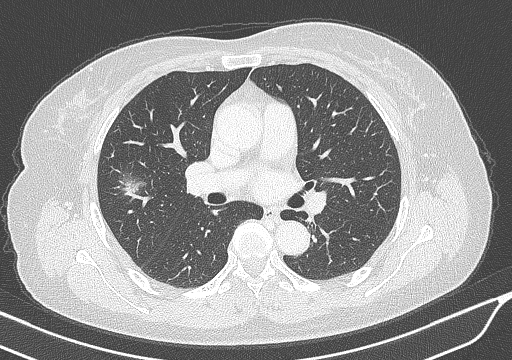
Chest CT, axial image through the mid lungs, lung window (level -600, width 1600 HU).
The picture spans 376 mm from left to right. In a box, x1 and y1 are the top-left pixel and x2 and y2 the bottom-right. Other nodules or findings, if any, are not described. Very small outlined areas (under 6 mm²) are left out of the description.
Nodule within the mid right lung, with aerated lung around it, about 21 by 17 mm in this plane. Location on the image: x1=118 y1=174 x2=145 y2=194. Concerning for primary lung cancer.